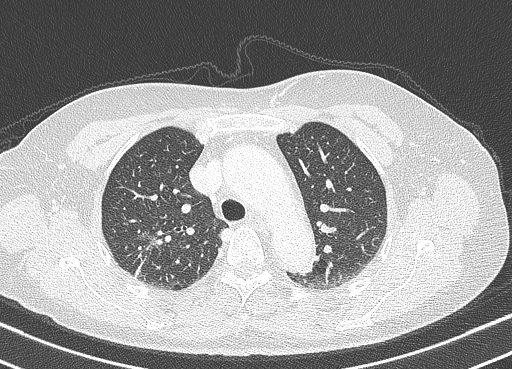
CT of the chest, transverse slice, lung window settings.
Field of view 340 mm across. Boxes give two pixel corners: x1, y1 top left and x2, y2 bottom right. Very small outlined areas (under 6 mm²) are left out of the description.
- Findings: Two separate areas of tumor are outlined on this slice. The tumor lies within the upper right lung, with aerated lung around it, posteriorly. Part 1 measures about 4 by 4 mm. Part 2 measures about 5 x 2 mm. This slice lies near the lower end of the tumor.
- Position: Part 1. Location on the image: x1=156 y1=242 x2=160 y2=247. Part 2. Its bounding box is x1=140 y1=241 x2=142 y2=247.